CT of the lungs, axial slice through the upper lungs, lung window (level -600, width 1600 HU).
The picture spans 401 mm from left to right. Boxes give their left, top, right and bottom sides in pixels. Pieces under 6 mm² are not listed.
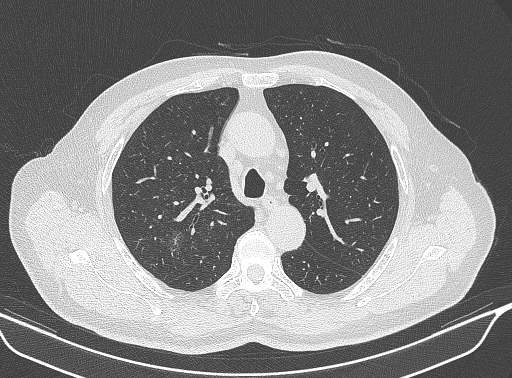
Description: A nodule is seen in the upper right lung, surrounded by aerated lung, posteriorly; it measures about 19 x 12 mm here. Position: left=169, top=232, right=184, bottom=255.
Summary: Concerning for primary lung cancer.